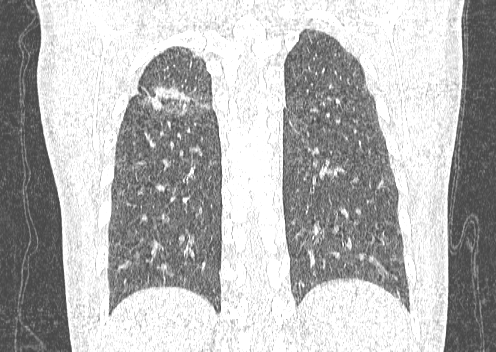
CT of the lungs, coronal reformat, lung window (level -700, width 1500 HU).
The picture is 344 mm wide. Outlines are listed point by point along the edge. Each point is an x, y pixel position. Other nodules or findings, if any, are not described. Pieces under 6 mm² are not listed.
- Findings: The outlined tumor is cut in three separate parts on this plane. The tumor lies within the right lung, with aerated lung around it. Part 1 measures about 27 x 20 mm. Part 2 measures about 11 by 6 mm. Part 3 measures about 4 x 4 mm.
- Position: Part 1. Its edge follows (157, 85) (159, 88) (169, 88) (171, 85) (174, 85) (180, 92) (185, 92) (185, 100) (167, 100) (166, 103) (165, 101) (164, 102) (164, 107) (162, 108) (160, 113) (155, 113) (155, 107) (151, 106) (149, 104) (149, 101) (155, 99) (154, 90). Part 2. Outline: (182, 104) (187, 104) (188, 109) (187, 111) (183, 110) (182, 114) (180, 114) (179, 116) (177, 111) (181, 109). Part 3. Outline: (171, 110) (174, 110) (174, 113) (171, 113).
- Impression: Concerning for primary lung cancer.